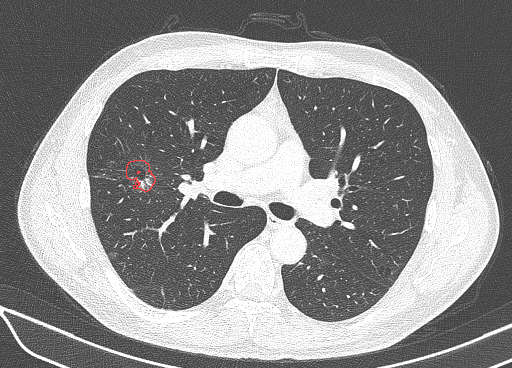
CT of the lungs, axial slice, lung window (level -650, width 1500 HU).
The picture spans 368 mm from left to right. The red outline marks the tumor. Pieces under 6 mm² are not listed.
On this image: This slice shows a nodule within the mid right lung, with aerated lung around it, about 24 by 17 mm.
Conclusion: Primary lung cancer should be considered.